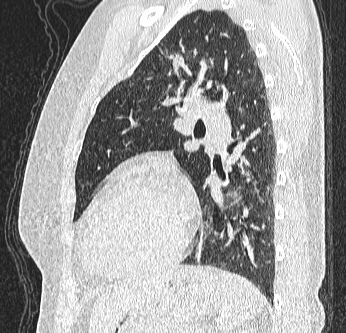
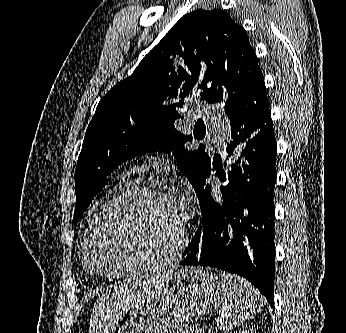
CT of the lungs, sagittal reformat through the left lung, lung window, then mediastinal window.
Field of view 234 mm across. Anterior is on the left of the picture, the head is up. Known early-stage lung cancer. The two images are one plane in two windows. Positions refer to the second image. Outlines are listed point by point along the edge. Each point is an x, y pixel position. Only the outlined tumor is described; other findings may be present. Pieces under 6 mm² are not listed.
There is a solid nodule within the upper left lung, with aerated lung around it, measuring about 20 by 16 mm on this plane. Its outline runs through 175,52 182,53 184,56 184,61 189,68 188,73 185,73 179,67 178,70 180,74 178,77 175,77 173,74 172,62 168,58 166,58 166,55. In keeping with the known early-stage lung cancer.